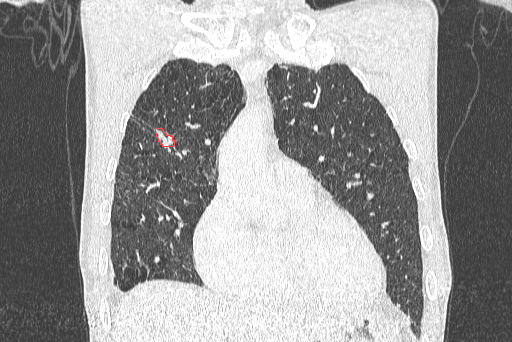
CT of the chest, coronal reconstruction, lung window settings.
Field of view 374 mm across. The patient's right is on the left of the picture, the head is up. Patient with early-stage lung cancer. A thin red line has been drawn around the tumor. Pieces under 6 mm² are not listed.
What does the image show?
A nodule is seen in the mid right lung, surrounded by aerated lung; it measures about 17 by 9 mm here. This is the known early-stage lung cancer.